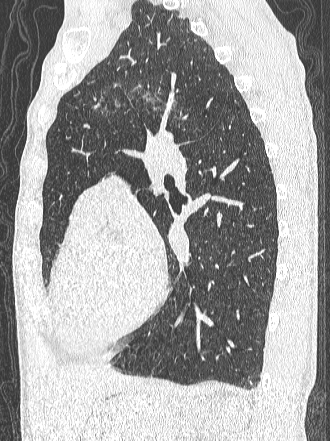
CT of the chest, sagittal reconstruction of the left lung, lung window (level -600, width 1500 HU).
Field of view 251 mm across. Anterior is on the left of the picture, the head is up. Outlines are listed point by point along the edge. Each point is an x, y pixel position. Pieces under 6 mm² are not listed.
Nodule within the upper left lung, with aerated lung around it, toward the front, about 17 x 9 mm in this plane. Only the margin of the tumor lies in this plane. Its edge follows 98,95 102,96 102,100 99,108 100,109 107,108 108,109 107,114 102,114 101,112 98,114 97,112 98,107 96,104 96,101.